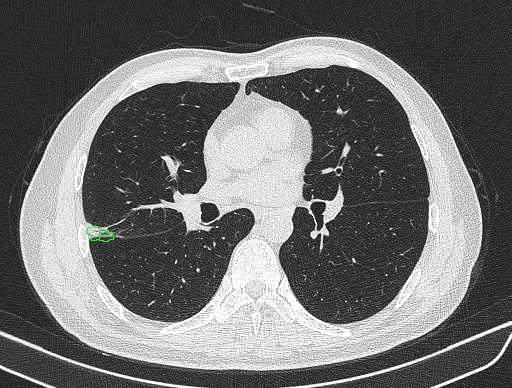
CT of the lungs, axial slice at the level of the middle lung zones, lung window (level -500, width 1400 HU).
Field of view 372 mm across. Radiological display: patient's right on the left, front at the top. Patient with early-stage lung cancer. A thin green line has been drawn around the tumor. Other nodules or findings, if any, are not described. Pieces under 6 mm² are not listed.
FINDINGS: Nodule in the mid right lung, about 20 by 10 mm in this plane.
Conclusion: In keeping with the known early-stage lung cancer.